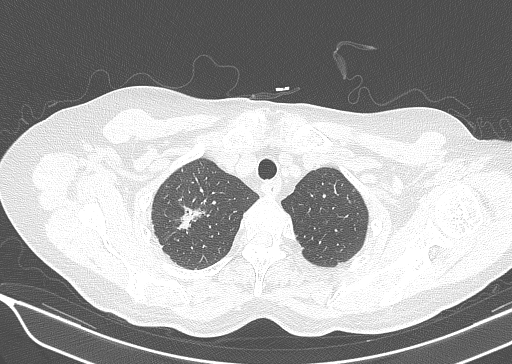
Chest CT, axial image through the upper lungs, lung window settings.
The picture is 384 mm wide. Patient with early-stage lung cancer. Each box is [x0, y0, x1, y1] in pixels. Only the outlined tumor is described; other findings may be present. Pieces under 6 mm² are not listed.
Description: Lesion in the upper right lung, surrounded by aerated lung, about 24 by 17 mm in this plane. Location on the image: [175, 206, 205, 230].
Conclusion: This is the known early-stage lung cancer.